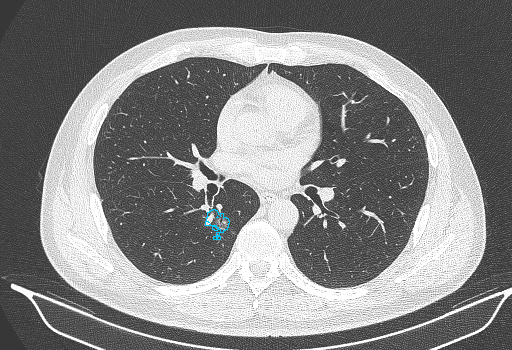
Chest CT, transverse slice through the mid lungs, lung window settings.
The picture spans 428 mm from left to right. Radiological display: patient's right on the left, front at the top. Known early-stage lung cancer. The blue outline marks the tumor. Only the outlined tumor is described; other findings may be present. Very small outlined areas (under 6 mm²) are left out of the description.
FINDINGS: Nodule within the mid right lung, posteriorly, about 20 x 16 mm in this plane.
Summary: In keeping with the known early-stage lung cancer.